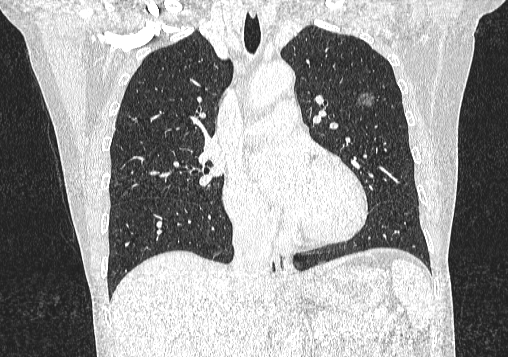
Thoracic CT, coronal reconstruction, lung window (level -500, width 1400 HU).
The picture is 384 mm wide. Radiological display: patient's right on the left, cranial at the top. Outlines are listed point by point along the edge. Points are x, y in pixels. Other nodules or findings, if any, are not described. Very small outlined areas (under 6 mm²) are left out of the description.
There is a nodule within the left lung, with aerated lung around it, measuring about 16 by 14 mm on this plane. Outline: 363,91 371,91 372,94 374,95 374,101 370,109 361,109 361,107 357,104 358,94 362,93. Suspicious for primary lung cancer.